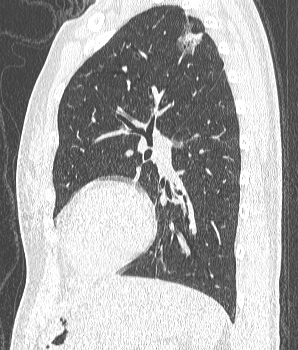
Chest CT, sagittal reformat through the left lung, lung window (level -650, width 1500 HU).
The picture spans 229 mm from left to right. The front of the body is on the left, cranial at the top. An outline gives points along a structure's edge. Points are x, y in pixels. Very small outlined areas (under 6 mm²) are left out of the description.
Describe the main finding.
There is a nodule within the upper left lung, with aerated lung around it, measuring about 2.8 x 2.5 cm on this plane. Suspicious for primary lung cancer.
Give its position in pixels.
Its edge follows (186, 23) (194, 23) (196, 25) (196, 29) (199, 31) (201, 35) (208, 35) (208, 41) (203, 41) (201, 45) (198, 47) (197, 51) (194, 51) (189, 56) (182, 56) (182, 53) (178, 49) (176, 49) (176, 43) (177, 35) (181, 34).